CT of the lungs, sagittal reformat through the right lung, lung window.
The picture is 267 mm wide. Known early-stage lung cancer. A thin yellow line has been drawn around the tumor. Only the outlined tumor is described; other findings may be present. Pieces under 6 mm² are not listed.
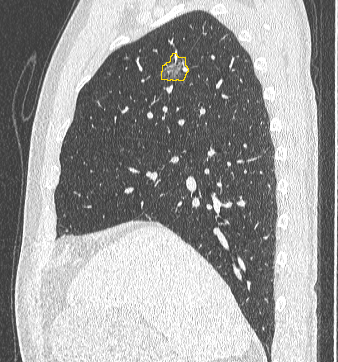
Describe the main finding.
There is a nodule within the upper right lung, with aerated lung around it, measuring about 24 by 20 mm on this plane. This is the known early-stage lung cancer.